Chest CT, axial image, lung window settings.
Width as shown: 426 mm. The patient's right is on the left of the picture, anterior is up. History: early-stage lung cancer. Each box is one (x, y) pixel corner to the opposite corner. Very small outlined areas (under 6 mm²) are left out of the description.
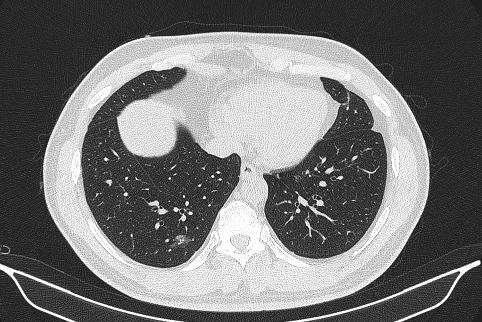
This slice shows a nodule in the lower right lung, surrounded by aerated lung, posteriorly, about 20 by 12 mm. Its bounding box is (170, 235) to (191, 247). In keeping with the known early-stage lung cancer.